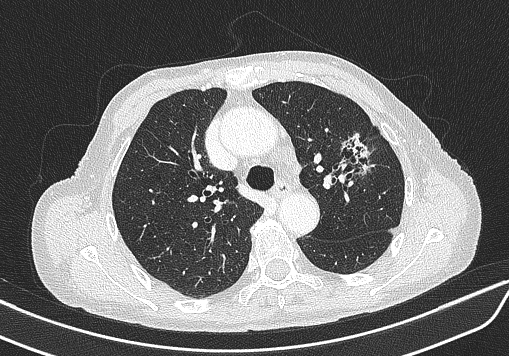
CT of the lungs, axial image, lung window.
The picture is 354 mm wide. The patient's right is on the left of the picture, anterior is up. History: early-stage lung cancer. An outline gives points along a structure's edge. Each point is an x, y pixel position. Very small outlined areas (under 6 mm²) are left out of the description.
Mass in the left lung, surrounded by aerated lung, about 3.5 x 2.2 cm in this plane. Its edge follows 354,132 360,133 360,144 365,145 366,142 369,140 369,151 367,153 371,158 370,170 365,173 362,172 361,178 356,181 350,178 343,165 344,153 341,149 342,142. This is the known early-stage lung cancer.